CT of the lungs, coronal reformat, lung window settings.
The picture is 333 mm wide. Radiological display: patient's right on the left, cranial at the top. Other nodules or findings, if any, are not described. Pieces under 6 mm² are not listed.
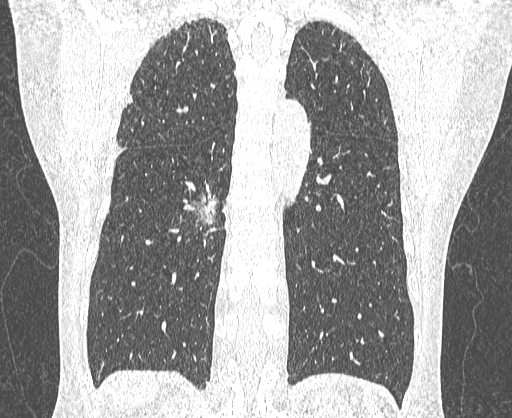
Description: This plane shows a lesion within the mid right lung, about 27 x 22 mm.
Summary: Concerning for primary lung cancer.